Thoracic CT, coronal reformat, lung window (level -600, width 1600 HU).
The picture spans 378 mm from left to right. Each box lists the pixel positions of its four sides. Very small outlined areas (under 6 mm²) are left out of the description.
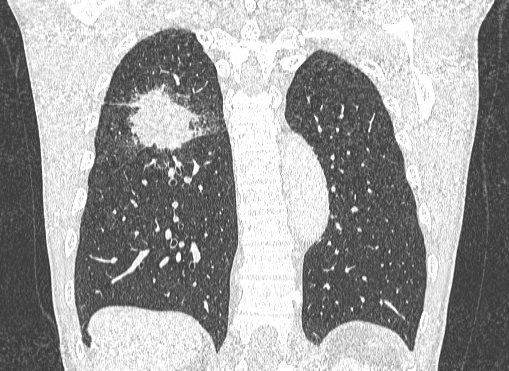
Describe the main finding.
This plane shows a solid mass in the right lung, surrounded by aerated lung, about 56 x 46 mm. Concerning for primary lung cancer.
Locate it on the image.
Its bounding box is left=130, top=85, right=198, bottom=150.